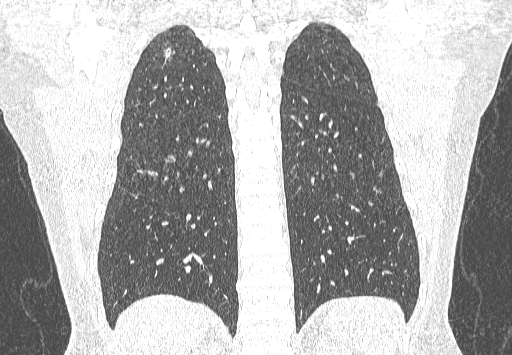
Thoracic CT, coronal reformat, lung window settings.
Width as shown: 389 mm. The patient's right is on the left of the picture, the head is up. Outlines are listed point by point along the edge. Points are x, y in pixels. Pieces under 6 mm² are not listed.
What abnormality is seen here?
This plane shows a nodule in the upper right lung, surrounded by aerated lung, about 15 x 12 mm. Concerning for primary lung cancer.
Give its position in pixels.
Outline: (168, 46) (174, 46) (175, 50) (177, 51) (177, 53) (174, 54) (174, 60) (171, 63) (166, 63) (161, 55) (162, 51) (166, 49).